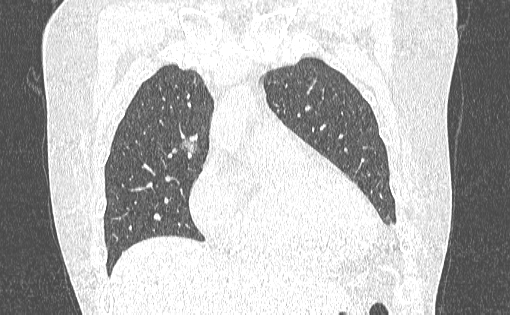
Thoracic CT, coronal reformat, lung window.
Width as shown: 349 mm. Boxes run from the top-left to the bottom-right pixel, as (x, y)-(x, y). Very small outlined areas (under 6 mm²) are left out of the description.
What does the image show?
A nodule is seen in the mid right lung, surrounded by aerated lung; it measures about 14 by 11 mm here. Concerning for primary lung cancer.
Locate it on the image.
Location on the image: (179, 138)-(197, 153).